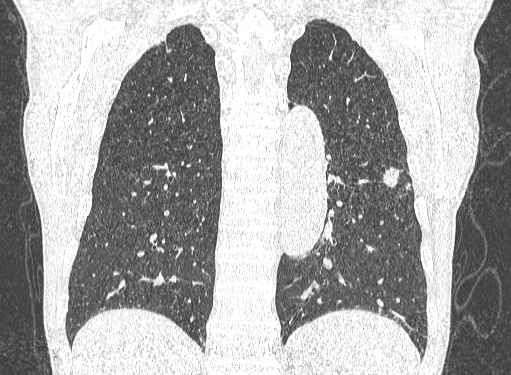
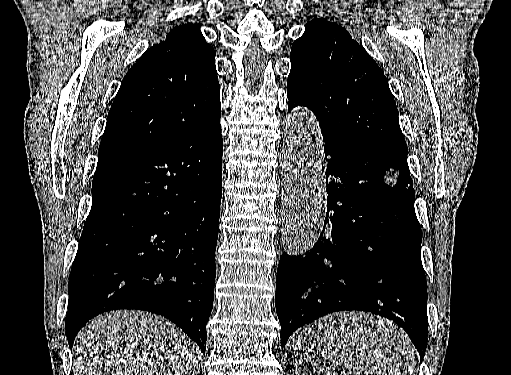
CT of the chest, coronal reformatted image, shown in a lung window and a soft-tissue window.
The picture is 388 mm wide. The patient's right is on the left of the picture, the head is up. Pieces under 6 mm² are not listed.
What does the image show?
There is a solid nodule in the mid left lung, surrounded by aerated lung, measuring about 1.7 x 1.7 cm on this plane. Primary lung cancer should be considered.